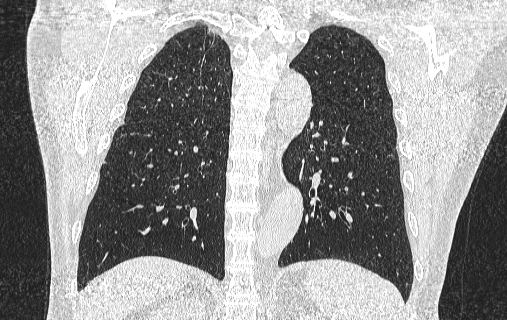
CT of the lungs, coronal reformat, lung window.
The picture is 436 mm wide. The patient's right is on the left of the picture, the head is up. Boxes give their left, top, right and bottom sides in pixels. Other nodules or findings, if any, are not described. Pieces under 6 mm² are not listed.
- Findings: Nodule in the upper right lung, about 10 x 6 mm in this plane. This plane passes near the tumor's edge.
- Position: left=211, top=33, right=219, bottom=42.